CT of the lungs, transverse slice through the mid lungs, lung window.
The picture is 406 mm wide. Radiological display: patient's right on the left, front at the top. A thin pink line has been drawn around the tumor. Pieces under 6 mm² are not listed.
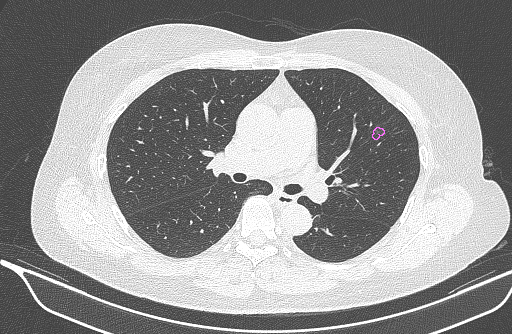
Findings: There is a lesion within the mid left lung, with aerated lung around it, measuring about 10 x 8 mm on this slice. This slice lies near the upper end of the tumor.